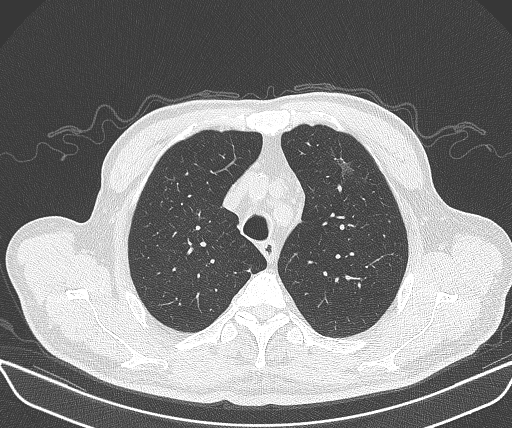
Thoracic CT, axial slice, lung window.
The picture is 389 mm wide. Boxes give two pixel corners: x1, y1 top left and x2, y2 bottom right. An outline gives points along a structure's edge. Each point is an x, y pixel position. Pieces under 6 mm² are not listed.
On this image: Two separate areas of tumor are outlined on this slice. The tumor lies in the upper left lung, surrounded by aerated lung, anteriorly. Part 1 measures about 2.1 x 1.2 cm. Part 2 measures about 5 x 5 mm. Part 1. Its outline runs through 341,150 344,154 343,158 344,161 346,163 349,162 351,164 350,167 354,170 351,175 349,174 347,176 345,175 342,176 340,174 341,171 336,163 338,160 336,156. Part 2. Location on the image: x1=330 y1=150 x2=335 y2=155.
Conclusion: Primary lung cancer should be considered.